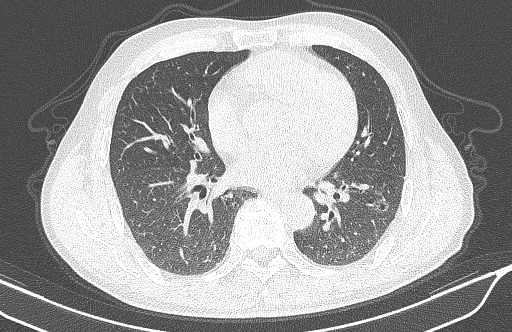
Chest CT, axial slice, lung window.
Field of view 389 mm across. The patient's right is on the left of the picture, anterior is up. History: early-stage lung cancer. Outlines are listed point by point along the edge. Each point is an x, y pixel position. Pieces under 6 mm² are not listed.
There is a nodule within the lower left lung, with aerated lung around it, toward the back, measuring about 1.5 x 1.4 cm on this slice. Outline: 381,198 388,204 390,209 382,217 379,217 376,214 377,213 373,210 374,208 373,205 377,200. In keeping with the known early-stage lung cancer.